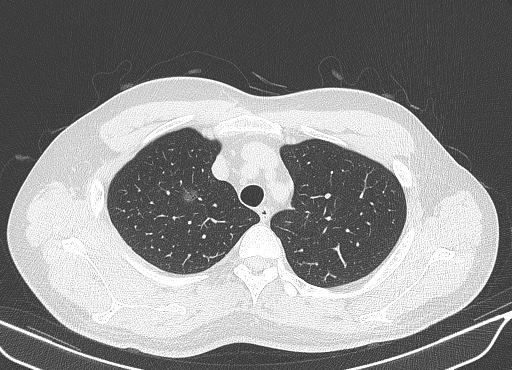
CT of the lungs, axial slice at the level of the upper lung zones, lung window (level -600, width 1500 HU).
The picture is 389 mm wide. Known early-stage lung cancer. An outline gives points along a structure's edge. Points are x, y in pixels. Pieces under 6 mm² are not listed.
- Findings: Ground-glass nodule in the upper right lung, surrounded by aerated lung, about 15 by 12 mm in this plane.
- Position: 186,187 189,189 191,187 194,187 197,193 196,200 188,204 183,200 185,197 184,189.
- Impression: In keeping with the known early-stage lung cancer.